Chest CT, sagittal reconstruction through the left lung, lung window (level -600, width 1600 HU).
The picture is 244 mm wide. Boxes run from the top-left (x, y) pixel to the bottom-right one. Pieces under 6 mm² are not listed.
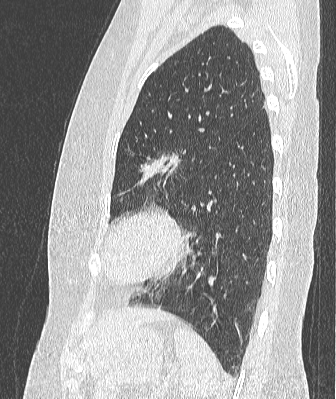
Description: Solid mass within the mid left lung, with aerated lung around it, about 33 x 17 mm in this plane. Location on the image: (140, 154) to (180, 182).
Conclusion: Suspicious for primary lung cancer.